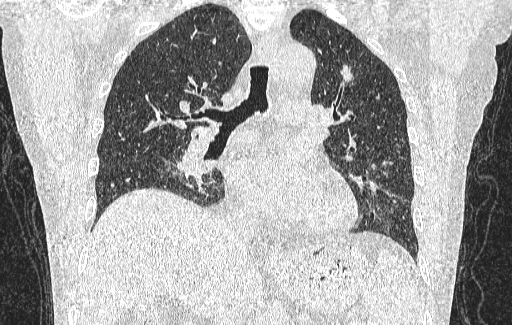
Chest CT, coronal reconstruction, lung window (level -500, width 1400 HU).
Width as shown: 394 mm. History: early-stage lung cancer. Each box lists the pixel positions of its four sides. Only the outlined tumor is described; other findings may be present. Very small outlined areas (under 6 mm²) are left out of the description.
FINDINGS: This plane shows a solid nodule within the left lung, with aerated lung around it, about 19 by 12 mm. Its bounding box is left=340, top=64, right=353, bottom=87.
IMPRESSION: In keeping with the known early-stage lung cancer.